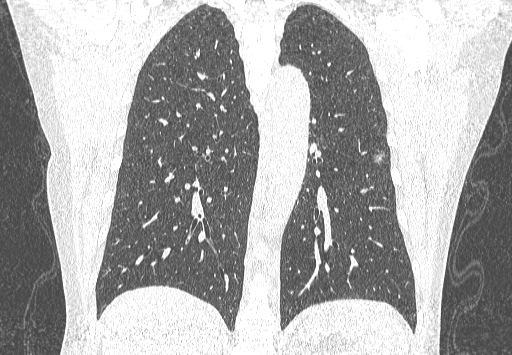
Chest CT, coronal reconstruction, lung window settings.
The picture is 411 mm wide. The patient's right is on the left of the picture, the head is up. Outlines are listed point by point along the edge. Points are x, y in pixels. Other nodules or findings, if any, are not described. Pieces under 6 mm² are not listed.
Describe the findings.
There is a nodule within the mid left lung, with aerated lung around it, measuring about 1.6 x 1.4 cm on this plane. Primary lung cancer should be considered.
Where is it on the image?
Its outline runs through 374,147 379,147 385,149 385,157 382,159 381,163 372,162 372,154.